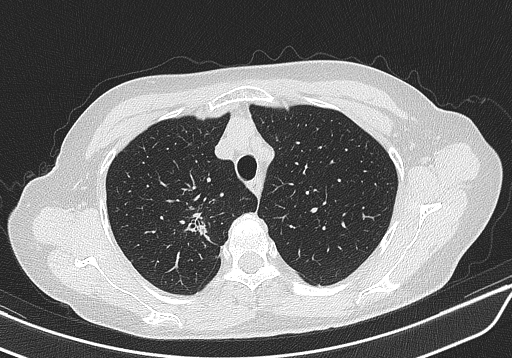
Thoracic CT, axial image, lung window.
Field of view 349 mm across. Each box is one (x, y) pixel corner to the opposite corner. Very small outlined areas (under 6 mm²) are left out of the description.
A nodule is seen within the upper right lung; it measures about 19 x 12 mm here. The tumor is larger on the slices above. Position: (190, 212) to (206, 238).